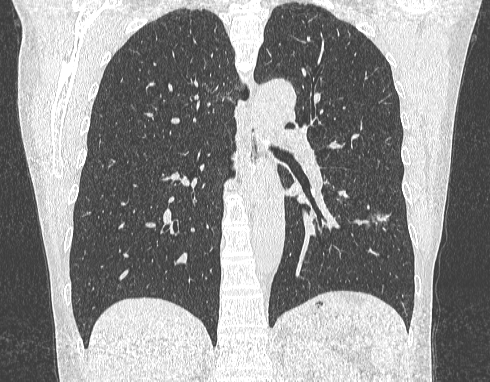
CT of the chest, coronal reformatted image, lung window settings.
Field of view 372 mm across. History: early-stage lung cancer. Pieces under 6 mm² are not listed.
- Findings: Nodule within the lower left lung, with aerated lung around it, about 21 x 15 mm in this plane.
- Impression: This is the known early-stage lung cancer.